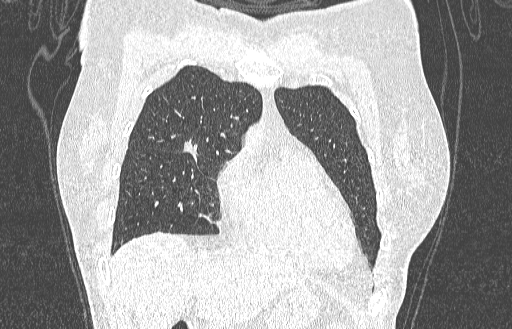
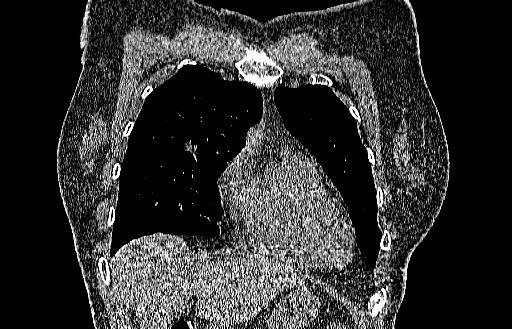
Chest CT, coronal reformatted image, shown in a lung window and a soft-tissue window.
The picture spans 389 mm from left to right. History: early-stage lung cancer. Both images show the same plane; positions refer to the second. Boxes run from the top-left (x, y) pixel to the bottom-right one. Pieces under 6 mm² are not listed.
Findings: This plane shows a solid nodule within the mid right lung, with aerated lung around it, about 16 by 16 mm. Position: (181, 140) to (199, 156).
Impression: In keeping with the known early-stage lung cancer.